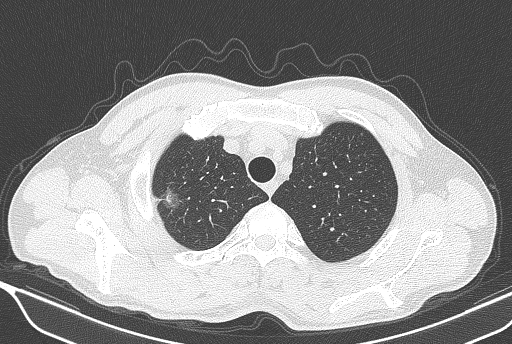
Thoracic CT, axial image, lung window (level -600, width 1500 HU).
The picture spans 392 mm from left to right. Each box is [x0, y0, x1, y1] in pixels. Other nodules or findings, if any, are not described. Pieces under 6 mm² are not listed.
There is a nodule within the upper right lung, with aerated lung around it, measuring about 19 by 16 mm on this slice. Location on the image: [159, 187, 180, 209]. Concerning for primary lung cancer.